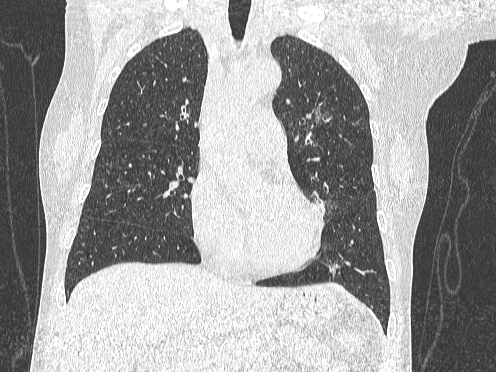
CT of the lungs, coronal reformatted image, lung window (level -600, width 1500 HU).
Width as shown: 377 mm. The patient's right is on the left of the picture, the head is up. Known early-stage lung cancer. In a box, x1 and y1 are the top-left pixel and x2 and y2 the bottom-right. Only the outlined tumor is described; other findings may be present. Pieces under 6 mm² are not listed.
This plane shows a nodule in the left lung, surrounded by aerated lung, about 2.0 x 1.6 cm. It lies within x1=312 y1=103 x2=331 y2=128. In keeping with the known early-stage lung cancer.